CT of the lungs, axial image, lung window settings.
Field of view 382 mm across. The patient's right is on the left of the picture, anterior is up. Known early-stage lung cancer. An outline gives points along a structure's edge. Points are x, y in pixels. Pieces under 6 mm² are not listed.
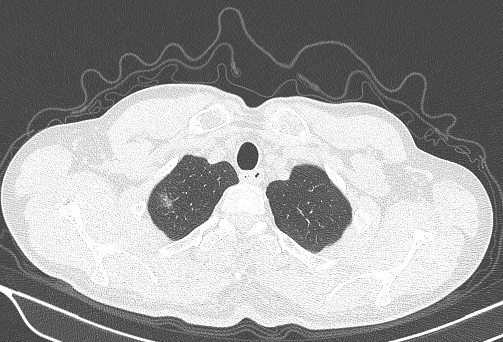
FINDINGS: Nodule in the upper right lung, surrounded by aerated lung, about 16 x 10 mm in this plane. Outline: (160, 191) (168, 195) (171, 199) (172, 205) (169, 209) (166, 209) (158, 200) (158, 193).
IMPRESSION: In keeping with the known early-stage lung cancer.